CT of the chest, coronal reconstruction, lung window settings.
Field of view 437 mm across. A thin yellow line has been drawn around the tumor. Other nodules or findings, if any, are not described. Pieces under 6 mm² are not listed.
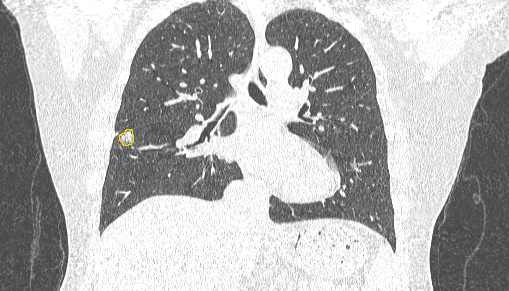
FINDINGS: This plane shows a nodule in the mid right lung, surrounded by aerated lung, about 14 x 12 mm.
Impression: Primary lung cancer should be considered.